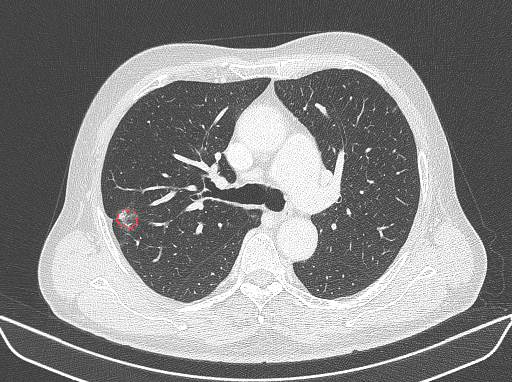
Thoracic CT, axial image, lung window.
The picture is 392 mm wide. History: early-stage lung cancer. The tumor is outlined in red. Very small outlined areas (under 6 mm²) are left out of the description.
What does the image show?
Nodule in the right lung, surrounded by aerated lung, about 15 by 13 mm in this plane. This is the known early-stage lung cancer.